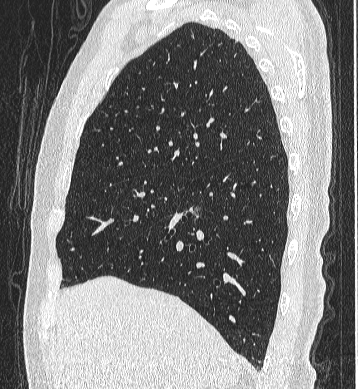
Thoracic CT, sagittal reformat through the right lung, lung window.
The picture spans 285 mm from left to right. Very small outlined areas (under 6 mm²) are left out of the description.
- Findings: Nodule within the right lung, with aerated lung around it, about 25 x 15 mm in this plane.
- Impression: Concerning for primary lung cancer.